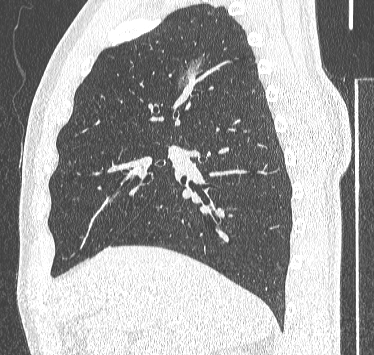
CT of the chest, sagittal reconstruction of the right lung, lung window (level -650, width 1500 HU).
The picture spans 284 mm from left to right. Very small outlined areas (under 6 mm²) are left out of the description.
FINDINGS: A nodule is seen within the upper right lung, with aerated lung around it; it measures about 31 by 20 mm here.
Conclusion: Primary lung cancer should be considered.